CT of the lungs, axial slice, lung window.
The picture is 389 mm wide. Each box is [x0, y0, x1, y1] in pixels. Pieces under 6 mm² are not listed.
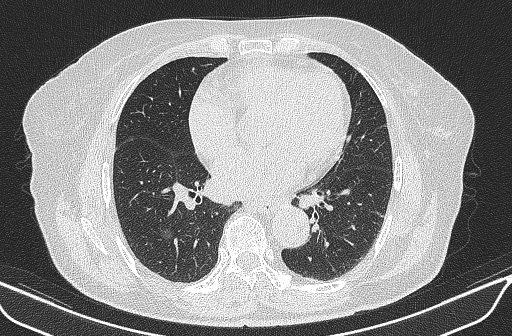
On this image: A nodule is seen in the right lung, surrounded by aerated lung, toward the back; it measures about 12 x 9 mm here. It lies within [160, 228, 173, 240].
IMPRESSION: Primary lung cancer should be considered.